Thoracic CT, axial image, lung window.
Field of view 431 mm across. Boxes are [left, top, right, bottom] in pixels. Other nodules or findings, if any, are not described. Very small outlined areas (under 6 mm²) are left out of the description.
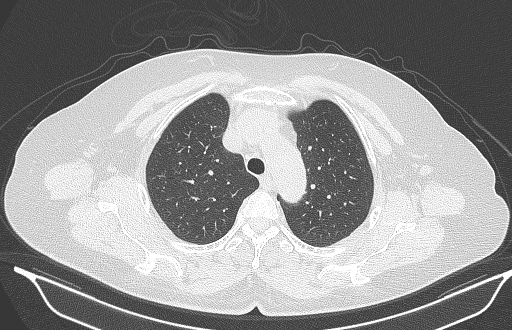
A nodule is seen within the upper right lung, with aerated lung around it, posteriorly; it measures about 9 by 8 mm here. It lies within [172, 204, 180, 214]. Primary lung cancer should be considered.